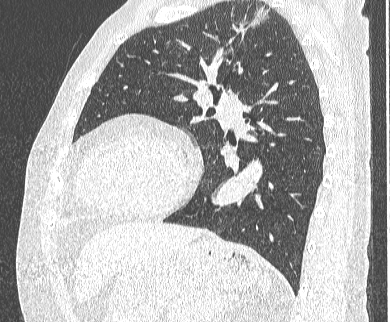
Thoracic CT, sagittal reformat of the left lung, lung window (level -650, width 1500 HU).
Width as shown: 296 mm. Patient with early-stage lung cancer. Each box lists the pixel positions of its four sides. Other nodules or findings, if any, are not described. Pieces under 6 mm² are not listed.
FINDINGS: There is a lesion in the upper left lung, surrounded by aerated lung, measuring about 12 by 11 mm on this plane. Only the margin of the tumor lies in this plane. Its bounding box is left=232, top=24, right=244, bottom=37.